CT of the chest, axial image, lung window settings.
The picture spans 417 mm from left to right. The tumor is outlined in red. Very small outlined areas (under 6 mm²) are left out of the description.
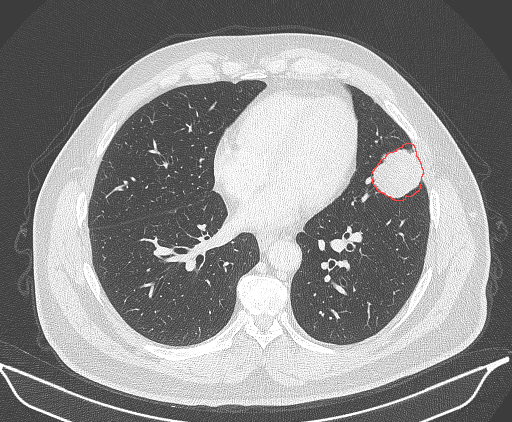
FINDINGS: A solid mass is seen in the left lung; it measures about 47 by 40 mm here.
Conclusion: Concerning for primary lung cancer.